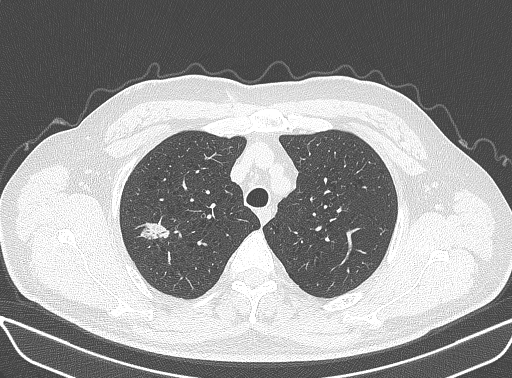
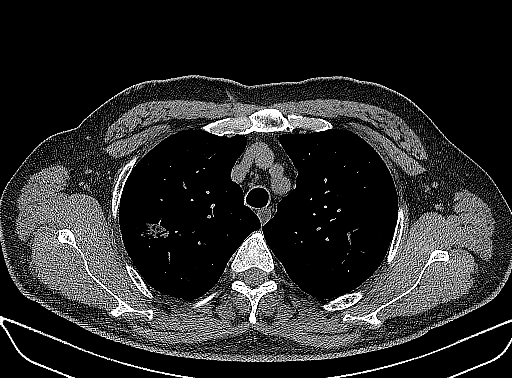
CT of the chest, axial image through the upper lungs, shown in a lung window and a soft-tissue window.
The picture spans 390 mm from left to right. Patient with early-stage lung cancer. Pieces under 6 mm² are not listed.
A nodule is seen in the upper right lung, surrounded by aerated lung; it measures about 22 x 17 mm here. In keeping with the known early-stage lung cancer.